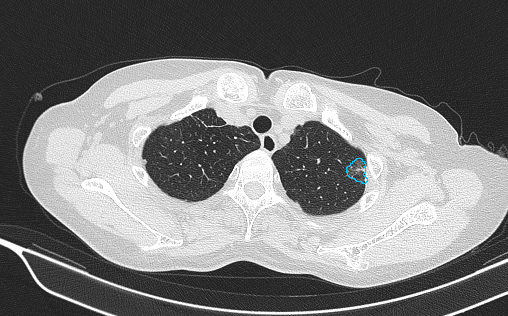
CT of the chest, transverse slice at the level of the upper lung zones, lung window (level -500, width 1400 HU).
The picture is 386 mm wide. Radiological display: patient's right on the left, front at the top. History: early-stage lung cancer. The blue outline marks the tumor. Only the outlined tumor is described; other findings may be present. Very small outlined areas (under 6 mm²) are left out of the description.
Description: There is a nodule in the upper left lung, measuring about 1.9 x 1.5 cm on this slice.
Conclusion: In keeping with the known early-stage lung cancer.